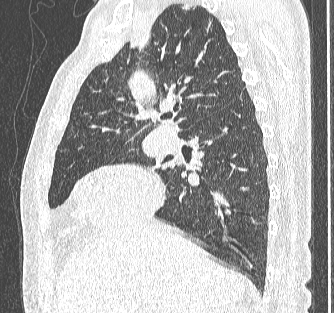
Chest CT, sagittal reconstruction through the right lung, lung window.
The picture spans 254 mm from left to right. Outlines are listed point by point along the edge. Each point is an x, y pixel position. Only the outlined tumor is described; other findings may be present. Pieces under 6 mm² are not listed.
Findings: A solid nodule is seen in the lower right lung, surrounded by aerated lung, posteriorly; it measures about 21 by 10 mm here. Only the margin of the tumor lies in this plane. Its edge follows 212,191 219,191 220,193 223,193 223,199 227,201 227,203 223,205 223,207 227,211 226,214 223,214 222,212 219,211 218,206 219,201 213,198.